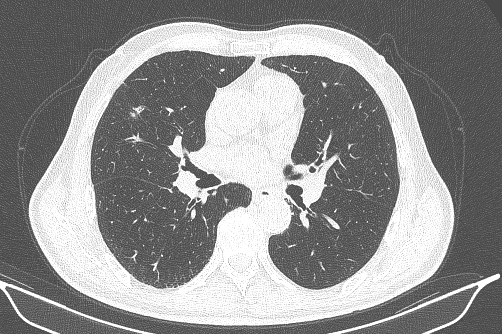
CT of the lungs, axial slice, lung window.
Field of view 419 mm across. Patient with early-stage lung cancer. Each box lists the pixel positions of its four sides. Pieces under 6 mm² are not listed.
FINDINGS: Nodule within the mid right lung, with aerated lung around it, anteriorly, about 8 by 7 mm in this plane. This slice lies near the upper end of the tumor. Position: left=131, top=110, right=139, bottom=118.